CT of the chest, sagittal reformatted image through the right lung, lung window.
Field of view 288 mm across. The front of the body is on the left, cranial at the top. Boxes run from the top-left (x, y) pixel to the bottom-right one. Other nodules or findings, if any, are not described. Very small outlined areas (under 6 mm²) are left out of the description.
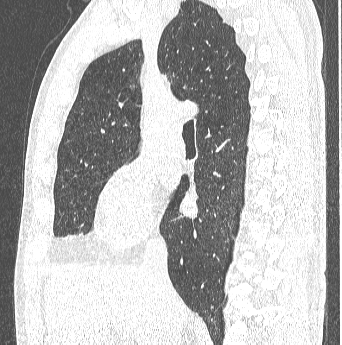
Findings: Nodule in the upper right lung, about 9 by 6 mm in this plane. This plane passes near the tumor's edge. It lies within (161, 74) to (170, 80).